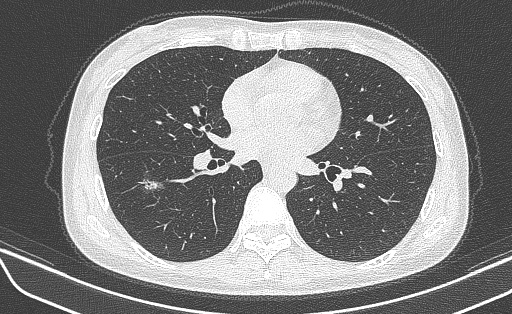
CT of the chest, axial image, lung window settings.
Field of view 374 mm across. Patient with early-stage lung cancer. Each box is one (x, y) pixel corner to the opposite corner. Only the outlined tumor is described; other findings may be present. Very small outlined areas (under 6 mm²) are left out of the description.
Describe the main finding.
A nodule is seen in the mid right lung, surrounded by aerated lung; it measures about 18 x 16 mm here. In keeping with the known early-stage lung cancer.
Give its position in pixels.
It lies within (141, 172) to (162, 194).